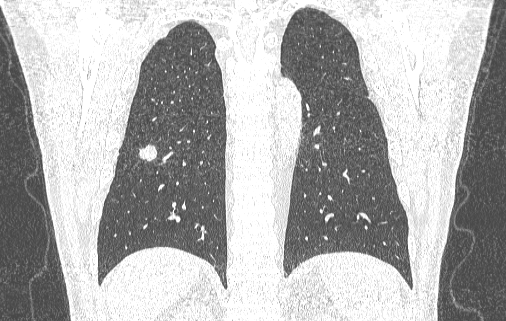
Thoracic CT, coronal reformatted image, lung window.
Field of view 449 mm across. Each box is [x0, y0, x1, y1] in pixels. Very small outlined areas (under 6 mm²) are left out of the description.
On this image: Solid nodule within the mid right lung, with aerated lung around it, about 2.0 x 1.8 cm in this plane. Position: [138, 142, 158, 163].
Summary: Suspicious for primary lung cancer.